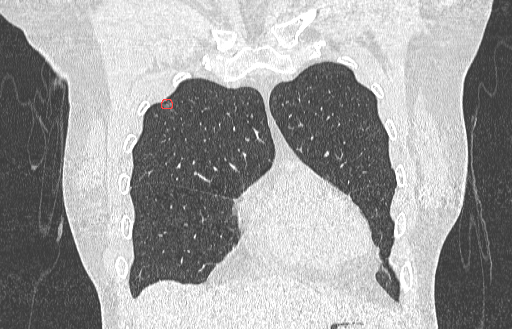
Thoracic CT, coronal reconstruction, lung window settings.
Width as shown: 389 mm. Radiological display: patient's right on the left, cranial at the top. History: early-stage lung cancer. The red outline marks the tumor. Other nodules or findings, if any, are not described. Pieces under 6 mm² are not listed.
There is a nodule within the right lung, measuring about 8 by 7 mm on this plane. In keeping with the known early-stage lung cancer.